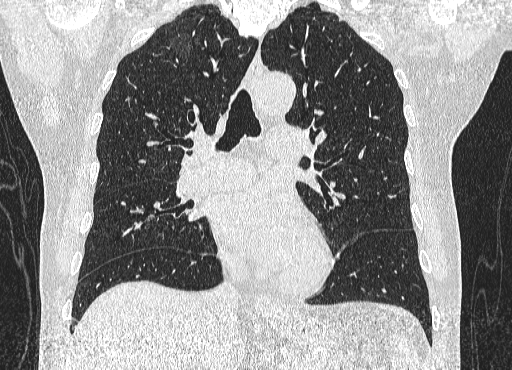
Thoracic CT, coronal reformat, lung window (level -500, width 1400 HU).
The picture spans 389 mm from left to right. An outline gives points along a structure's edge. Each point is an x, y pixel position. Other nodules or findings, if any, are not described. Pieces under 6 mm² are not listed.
Description: This plane shows a lesion in the upper right lung, surrounded by aerated lung, about 20 by 14 mm. This plane passes near the tumor's edge. Its edge follows (184, 32) (188, 36) (188, 41) (190, 43) (188, 53) (185, 54) (184, 56) (175, 56) (173, 53) (173, 42) (180, 42) (181, 36) (183, 35).